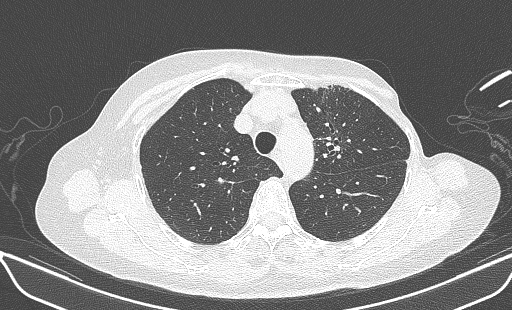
CT of the chest, series of 5 axial images, cranial to caudal, lung window (level -650, width 1500 HU).
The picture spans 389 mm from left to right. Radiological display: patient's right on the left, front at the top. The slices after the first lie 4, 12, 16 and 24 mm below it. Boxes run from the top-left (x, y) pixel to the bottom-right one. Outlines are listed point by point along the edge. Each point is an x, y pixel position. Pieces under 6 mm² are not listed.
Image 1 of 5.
The outlined tumor is cut in two separate parts on this slice. The tumor lies in the right lung. Part 1 measures about 15 x 8 mm. Part 2 measures about 5 x 3 mm. The tumor is larger on the slices below. Part 1. It lies within (216, 177) to (234, 185). Part 2. It lies within (243, 182) to (248, 185).
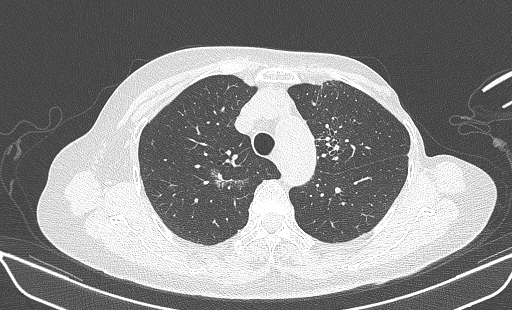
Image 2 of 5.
This slice shows a mass within the right lung, about 3.1 x 1.5 cm. Outline: 212,168 215,168 222,179 226,182 228,180 234,179 242,180 244,178 247,178 248,184 245,184 242,187 239,187 237,185 227,186 225,184 222,187 219,187 211,172.
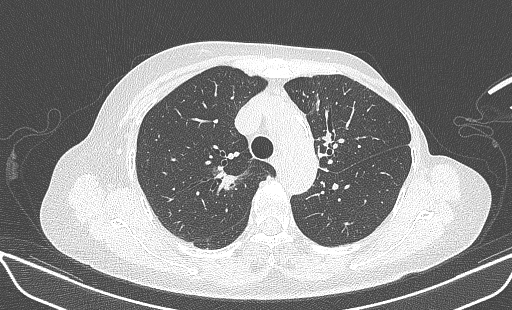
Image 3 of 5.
The lesion measures about 28 by 18 mm here. Its edge follows 215,169 225,172 227,176 229,174 231,175 233,174 236,176 246,170 249,172 249,174 247,176 245,175 242,177 239,183 235,187 230,191 227,191 225,188 223,189 219,188 219,185 222,180 215,178 214,173.
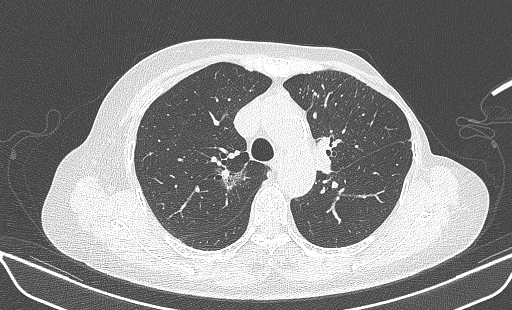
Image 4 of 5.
The lesion measures about 29 by 20 mm here. Location on the image: (210, 167) to (247, 191).
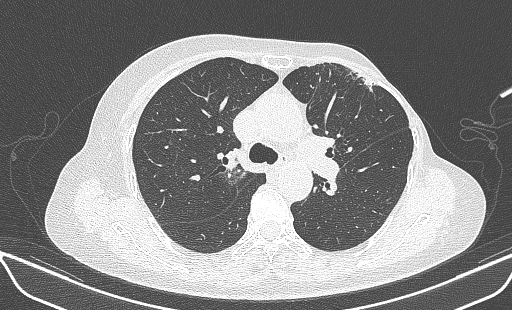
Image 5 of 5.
The lesion measures about 19 by 16 mm here. Its bounding box is (224, 162) to (245, 185).
Conclusion: The mass measures 31 x 19 mm at its widest and spans 35 mm craniocaudally. Concerning for primary lung cancer.